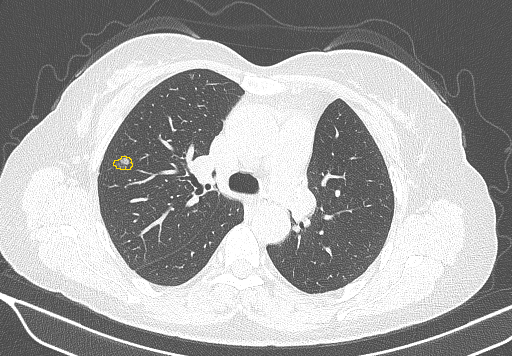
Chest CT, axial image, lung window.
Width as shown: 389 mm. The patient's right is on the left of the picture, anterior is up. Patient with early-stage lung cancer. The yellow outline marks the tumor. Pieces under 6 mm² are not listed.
Nodule in the right lung, surrounded by aerated lung, about 14 by 9 mm in this plane. This is the known early-stage lung cancer.